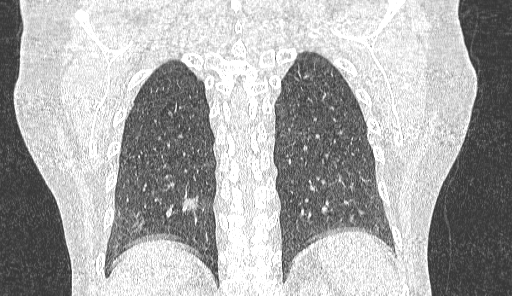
Chest CT, coronal reconstruction, lung window (level -600, width 1500 HU).
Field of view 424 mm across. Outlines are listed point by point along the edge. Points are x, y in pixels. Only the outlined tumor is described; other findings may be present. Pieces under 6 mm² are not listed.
{"findings": "There is a nodule within the lower right lung, with aerated lung around it, measuring about 1.8 x 1.7 cm on this plane.", "position": "Its edge follows 186,196 190,197 195,196 198,198 199,207 197,208 196,212 190,214 182,212 183,207 180,204 180,202.", "impression": "Concerning for primary lung cancer."}